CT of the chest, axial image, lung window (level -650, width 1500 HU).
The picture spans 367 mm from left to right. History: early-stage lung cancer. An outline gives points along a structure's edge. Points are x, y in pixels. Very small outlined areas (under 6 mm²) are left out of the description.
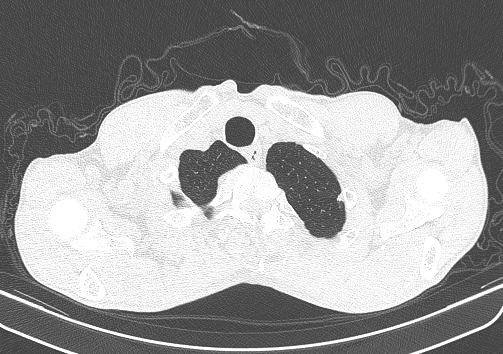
{"findings": "Nodule in the upper left lung, about 5 x 3 mm in this plane. The tumor is larger on the slices below.", "position": "339,194 341,194 341,199 339,199."}